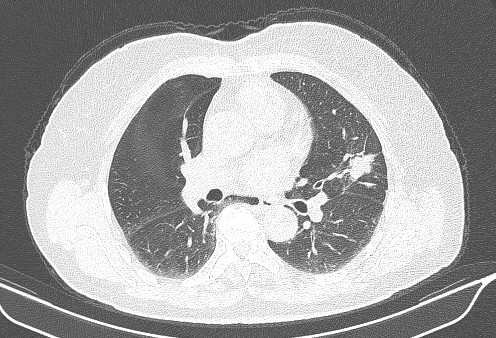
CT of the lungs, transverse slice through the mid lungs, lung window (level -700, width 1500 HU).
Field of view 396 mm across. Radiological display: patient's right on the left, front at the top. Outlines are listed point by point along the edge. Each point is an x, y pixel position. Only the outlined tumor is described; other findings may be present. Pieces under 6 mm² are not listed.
FINDINGS: A solid lesion is seen within the mid left lung, with aerated lung around it; it measures about 26 by 21 mm here. Its edge follows 353,154 356,156 363,157 371,155 374,158 374,161 371,165 372,168 370,172 363,173 354,180 351,179 347,173 348,162.
Conclusion: Primary lung cancer should be considered.